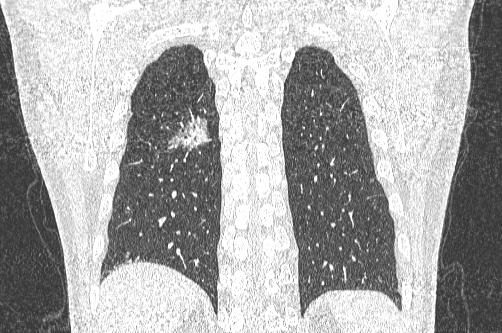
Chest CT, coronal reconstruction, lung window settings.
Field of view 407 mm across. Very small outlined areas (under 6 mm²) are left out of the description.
FINDINGS: A mass is seen in the mid right lung, surrounded by aerated lung; it measures about 3.8 x 2.5 cm here.
Impression: Primary lung cancer should be considered.